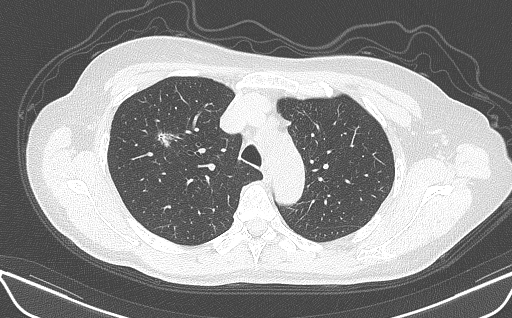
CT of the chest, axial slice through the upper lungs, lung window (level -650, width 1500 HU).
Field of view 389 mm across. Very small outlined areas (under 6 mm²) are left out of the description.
This slice shows a nodule within the upper right lung, with aerated lung around it, about 17 by 13 mm. Primary lung cancer should be considered.